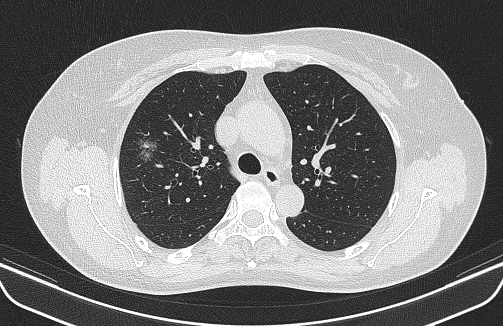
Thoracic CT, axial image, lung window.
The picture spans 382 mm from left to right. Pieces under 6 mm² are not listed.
There is a nodule within the right lung, with aerated lung around it, measuring about 20 by 18 mm on this slice. Concerning for primary lung cancer.